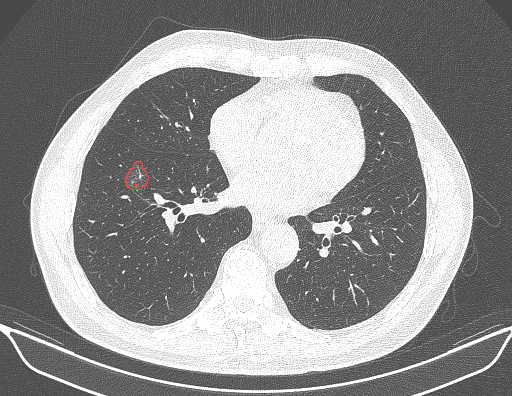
Thoracic CT, axial slice, lung window (level -700, width 1500 HU).
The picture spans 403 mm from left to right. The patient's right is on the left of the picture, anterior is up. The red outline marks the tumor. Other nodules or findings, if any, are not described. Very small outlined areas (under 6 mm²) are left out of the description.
Description: There is a nodule in the right lung, surrounded by aerated lung, measuring about 2.2 x 1.7 cm on this slice.
Summary: Suspicious for primary lung cancer.